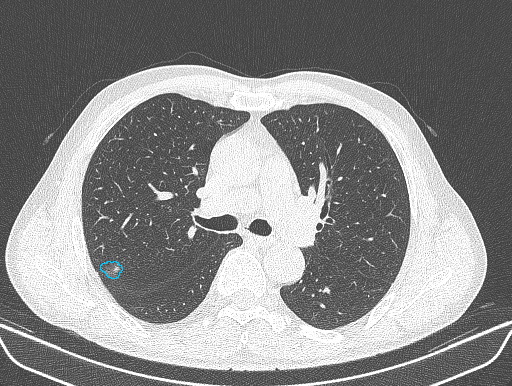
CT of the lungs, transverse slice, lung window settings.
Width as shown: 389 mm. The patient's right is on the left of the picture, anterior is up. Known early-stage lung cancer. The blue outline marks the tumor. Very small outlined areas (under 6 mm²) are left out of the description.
FINDINGS: Nodule within the right lung, with aerated lung around it, toward the back, about 16 x 12 mm in this plane.
Summary: In keeping with the known early-stage lung cancer.